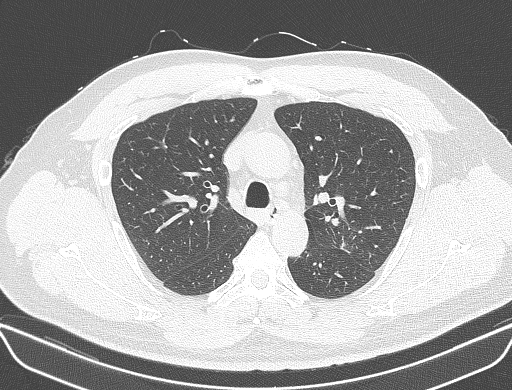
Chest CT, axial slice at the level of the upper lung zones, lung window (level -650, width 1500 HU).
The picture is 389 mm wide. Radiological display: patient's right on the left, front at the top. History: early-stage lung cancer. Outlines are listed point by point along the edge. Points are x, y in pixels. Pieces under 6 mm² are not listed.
There is a lesion in the upper left lung, surrounded by aerated lung, toward the back, measuring about 10 x 9 mm on this slice. This slice lies near the lower end of the tumor. Outline: 342,240 344,242 347,241 348,251 345,251 339,248 339,244 342,243.